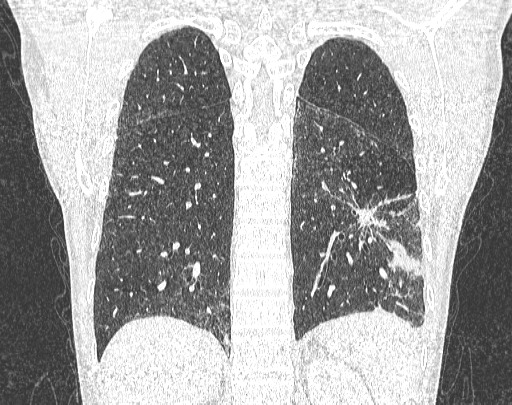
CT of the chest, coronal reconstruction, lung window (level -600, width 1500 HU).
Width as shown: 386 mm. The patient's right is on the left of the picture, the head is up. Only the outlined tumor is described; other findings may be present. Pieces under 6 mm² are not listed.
{"findings": "A lesion is seen within the left lung, with aerated lung around it; it measures about 25 by 19 mm here.", "impression": "Concerning for primary lung cancer."}